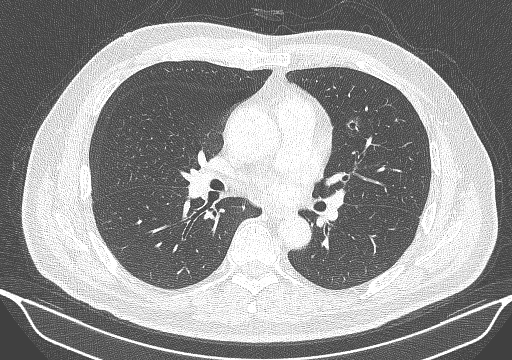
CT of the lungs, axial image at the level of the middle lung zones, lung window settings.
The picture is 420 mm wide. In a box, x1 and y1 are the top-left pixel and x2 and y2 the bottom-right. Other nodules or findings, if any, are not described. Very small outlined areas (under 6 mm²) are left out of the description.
- Findings: A nodule is seen within the mid left lung, with aerated lung around it, anteriorly; it measures about 1.5 x 1.2 cm here.
- Position: x1=345 y1=117 x2=361 y2=131.
- Impression: Suspicious for primary lung cancer.